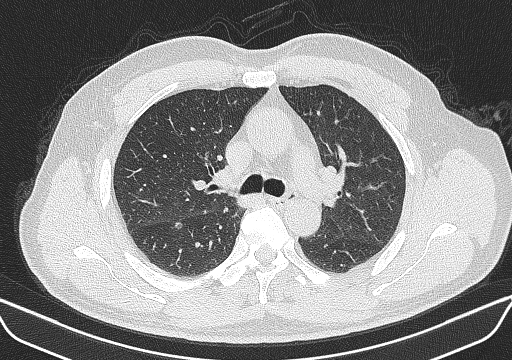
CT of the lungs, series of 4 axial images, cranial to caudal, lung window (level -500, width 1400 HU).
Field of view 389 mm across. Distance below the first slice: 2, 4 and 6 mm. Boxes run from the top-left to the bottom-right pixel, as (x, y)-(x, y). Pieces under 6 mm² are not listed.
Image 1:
This slice shows a nodule in the right lung, surrounded by aerated lung, posteriorly, about 7 by 7 mm. Its bounding box is (174, 221)-(182, 229).
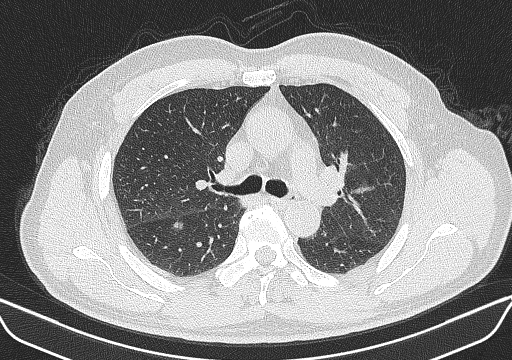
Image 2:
At this level it is about 7 x 7 mm. Position: (174, 221)-(182, 228).
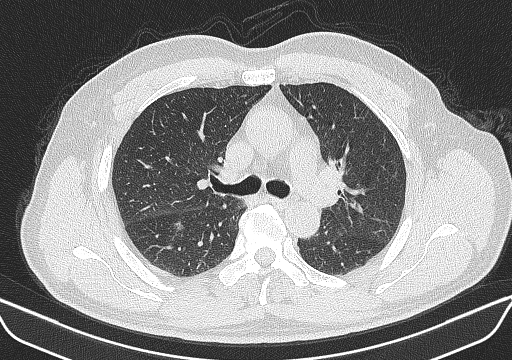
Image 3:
At this level it is about 9 x 8 mm. Its bounding box is (174, 220)-(183, 231).
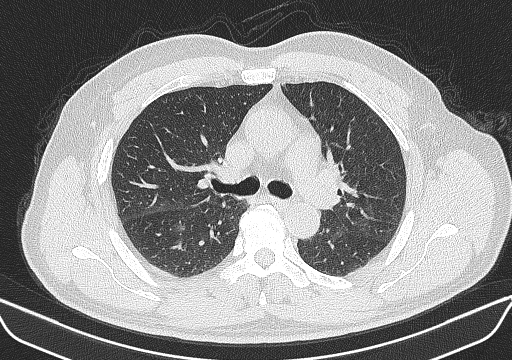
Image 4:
A nodule is seen in the mid right lung, surrounded by aerated lung, toward the back; it measures about 9 x 8 mm here. Location on the image: (175, 223)-(185, 233).
Summary: Nodule measuring 9 by 8 mm on its widest slice and 10 mm from top to bottom, volume about 0.33 mL. Primary lung cancer should be considered.